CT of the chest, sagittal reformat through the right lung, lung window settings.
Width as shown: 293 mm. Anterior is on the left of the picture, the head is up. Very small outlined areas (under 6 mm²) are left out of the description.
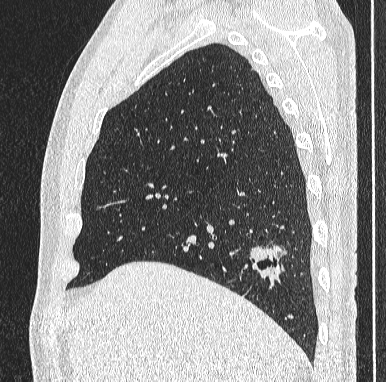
A solid mass is seen within the lower right lung, with aerated lung around it, posteriorly; it measures about 33 x 30 mm here. Concerning for primary lung cancer.